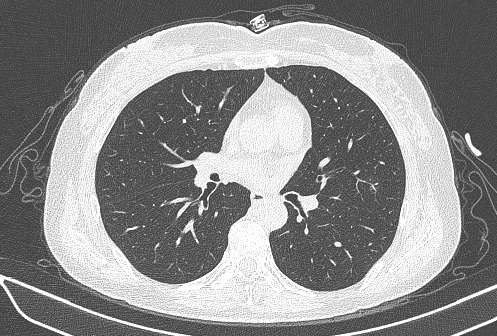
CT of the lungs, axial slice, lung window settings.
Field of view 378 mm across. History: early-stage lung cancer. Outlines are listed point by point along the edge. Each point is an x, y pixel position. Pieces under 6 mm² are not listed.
A ground-glass nodule is seen in the mid left lung, surrounded by aerated lung; it measures about 14 by 9 mm here. Outline: (369, 176) (378, 181) (378, 184) (375, 186) (379, 189) (377, 192) (375, 191) (373, 192) (370, 190) (367, 179). In keeping with the known early-stage lung cancer.